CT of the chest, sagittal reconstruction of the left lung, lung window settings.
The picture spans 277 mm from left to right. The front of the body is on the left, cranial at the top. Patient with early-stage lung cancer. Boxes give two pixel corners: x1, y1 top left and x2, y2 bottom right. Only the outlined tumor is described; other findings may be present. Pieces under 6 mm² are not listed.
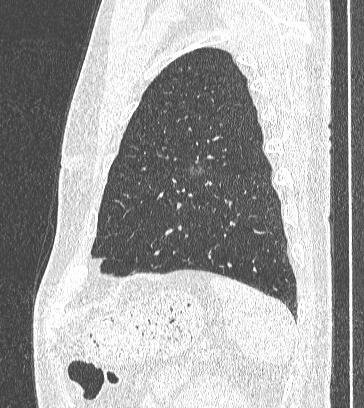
There is a pure ground-glass nodule within the mid left lung, with aerated lung around it, measuring about 14 by 11 mm on this plane. Position: x1=189 y1=165 x2=204 y2=178. In keeping with the known early-stage lung cancer.